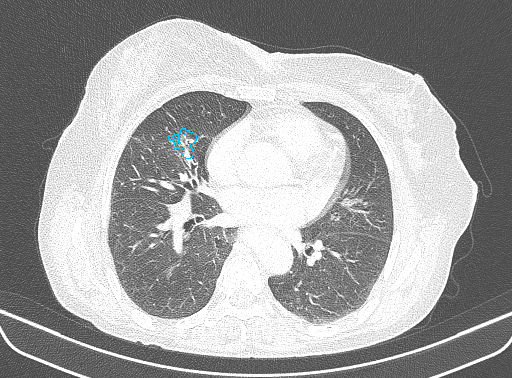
CT of the lungs, transverse slice, lung window.
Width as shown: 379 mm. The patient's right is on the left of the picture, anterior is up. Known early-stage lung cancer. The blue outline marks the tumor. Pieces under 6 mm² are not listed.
FINDINGS: Three separate areas of tumor are outlined on this slice. The tumor lies in the mid right lung, surrounded by aerated lung, anteriorly. Part 1 measures about 22 by 18 mm. Part 2 measures about 6 x 4 mm. Part 3 measures about 3 x 3 mm. The tumor is larger on the slices below.